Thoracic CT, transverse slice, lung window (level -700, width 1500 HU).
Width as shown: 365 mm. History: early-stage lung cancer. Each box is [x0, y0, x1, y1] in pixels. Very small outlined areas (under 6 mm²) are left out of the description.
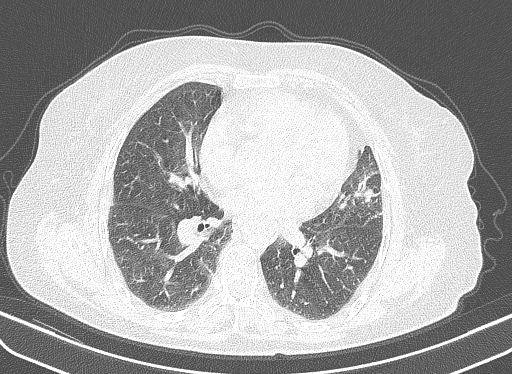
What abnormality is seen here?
The outlined tumor is cut in two separate parts on this slice. The tumor lies in the left lung. Part 1 measures about 9 by 6 mm. Part 2 measures about 5 x 4 mm. The tumor is larger on the slices above.
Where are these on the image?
Part 1. Location on the image: [362, 191, 374, 197]. Part 2. Position: [367, 202, 372, 208].